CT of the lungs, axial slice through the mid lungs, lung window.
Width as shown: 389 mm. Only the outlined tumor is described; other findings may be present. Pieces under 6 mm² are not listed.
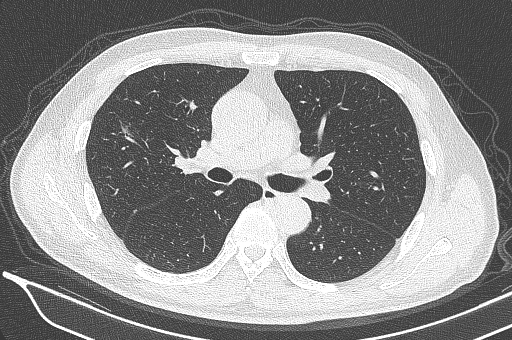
FINDINGS: There is a nodule in the mid right lung, surrounded by aerated lung, measuring about 16 x 12 mm on this slice.
IMPRESSION: Primary lung cancer should be considered.